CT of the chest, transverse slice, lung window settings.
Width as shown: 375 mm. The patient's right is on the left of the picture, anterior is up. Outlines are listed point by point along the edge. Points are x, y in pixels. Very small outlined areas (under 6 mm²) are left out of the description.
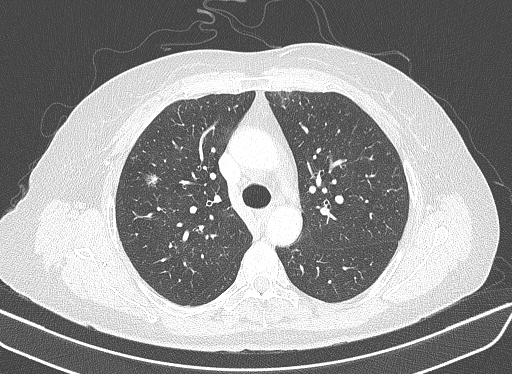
{"findings": "There is a nodule within the right lung, with aerated lung around it, measuring about 14 by 10 mm on this slice.", "position": "Its outline runs through 149,172 156,175 158,178 159,186 157,188 150,187 146,183 145,180 146,175.", "impression": "Suspicious for primary lung cancer."}